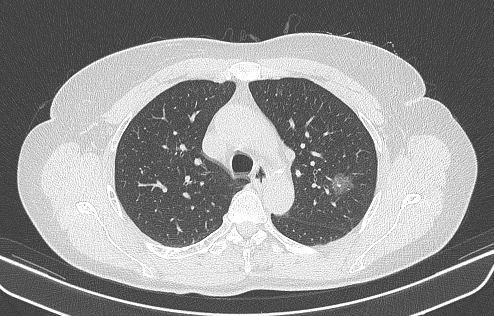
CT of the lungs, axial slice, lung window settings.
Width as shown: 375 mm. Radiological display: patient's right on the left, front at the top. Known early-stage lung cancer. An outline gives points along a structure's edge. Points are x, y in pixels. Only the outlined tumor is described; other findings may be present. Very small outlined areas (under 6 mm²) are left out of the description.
FINDINGS: There is a nodule in the left lung, surrounded by aerated lung, measuring about 22 x 19 mm on this slice. Its edge follows 337,173 352,174 355,177 355,189 353,191 349,190 342,195 340,194 335,195 332,192 333,188 332,182 334,179 333,178 334,175.
Impression: In keeping with the known early-stage lung cancer.